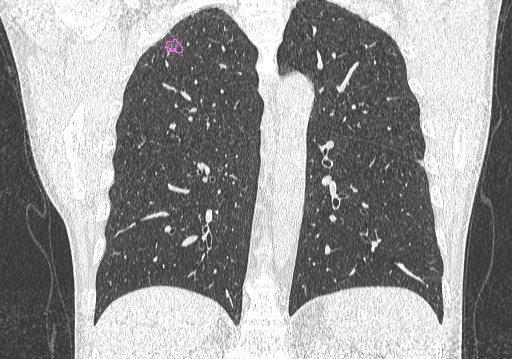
Chest CT, coronal reformat, lung window.
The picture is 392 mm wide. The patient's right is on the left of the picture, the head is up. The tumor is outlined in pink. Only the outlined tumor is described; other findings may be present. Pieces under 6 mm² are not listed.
Findings: This plane shows a nodule within the upper right lung, with aerated lung around it, about 13 by 10 mm. This plane passes near the tumor's edge.